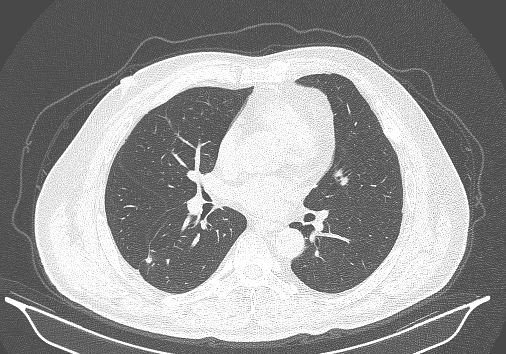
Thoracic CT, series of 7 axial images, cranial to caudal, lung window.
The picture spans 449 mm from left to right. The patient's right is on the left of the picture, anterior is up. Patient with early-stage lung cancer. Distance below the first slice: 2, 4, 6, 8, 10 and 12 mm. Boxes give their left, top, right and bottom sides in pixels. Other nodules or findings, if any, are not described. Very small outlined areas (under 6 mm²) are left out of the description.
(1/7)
This slice shows a nodule in the mid right lung, surrounded by aerated lung, toward the back, about 12 by 9 mm. This slice lies near the upper end of the tumor. It lies within left=145, top=251, right=154, bottom=263.
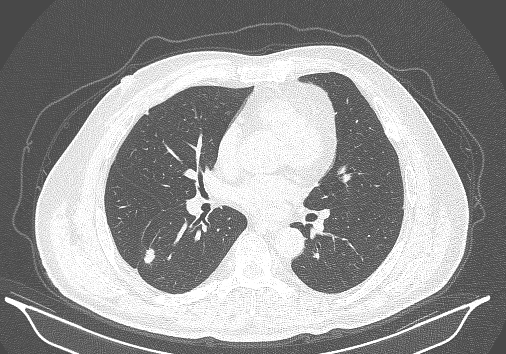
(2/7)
At this level it is about 18 x 13 mm.
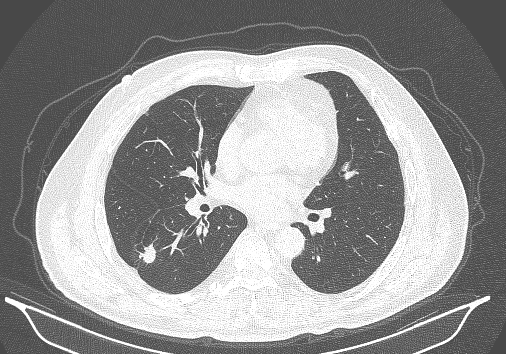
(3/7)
At this level it is about 18 by 16 mm.
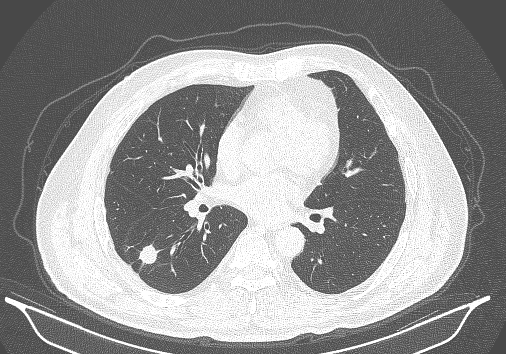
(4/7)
The solid nodule measures about 20 x 18 mm here.
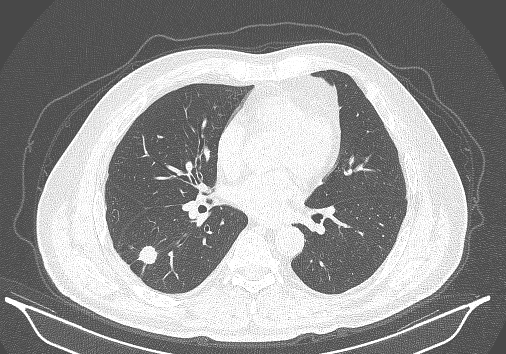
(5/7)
It measures about 19 by 18 mm on this slice.
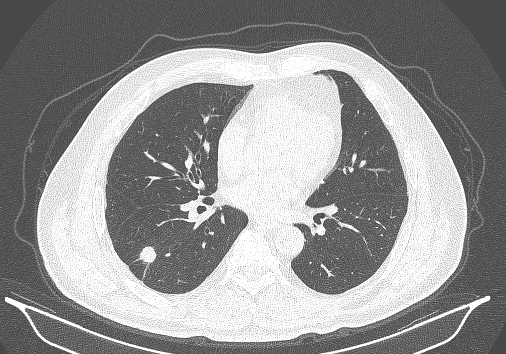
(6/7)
At this level it is about 17 by 16 mm.
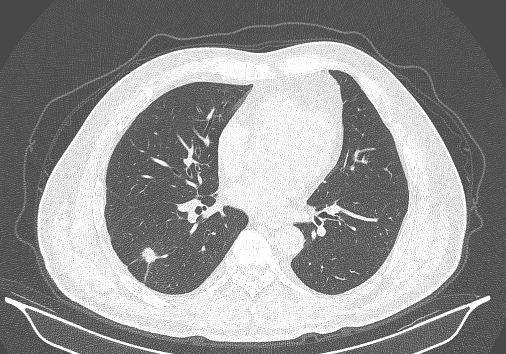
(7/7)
It measures about 16 by 14 mm on this slice.
Summary: Solid nodule measuring 20 x 18 mm on its widest slice and 19 mm from top to bottom, volume about 2.7 mL. In keeping with the known early-stage lung cancer.